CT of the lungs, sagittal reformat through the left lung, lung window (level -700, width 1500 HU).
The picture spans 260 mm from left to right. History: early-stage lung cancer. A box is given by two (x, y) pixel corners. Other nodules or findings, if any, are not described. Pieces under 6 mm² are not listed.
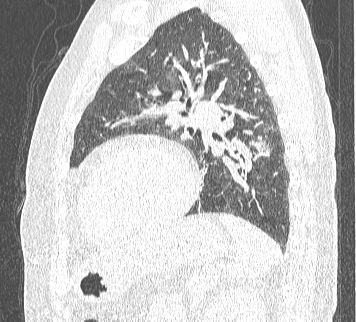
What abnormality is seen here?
A solid nodule is seen within the left lung, posteriorly; it measures about 18 by 14 mm here. This is the known early-stage lung cancer.
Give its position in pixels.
Position: (250, 141)-(270, 156).